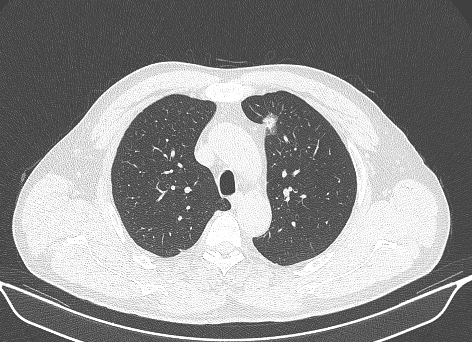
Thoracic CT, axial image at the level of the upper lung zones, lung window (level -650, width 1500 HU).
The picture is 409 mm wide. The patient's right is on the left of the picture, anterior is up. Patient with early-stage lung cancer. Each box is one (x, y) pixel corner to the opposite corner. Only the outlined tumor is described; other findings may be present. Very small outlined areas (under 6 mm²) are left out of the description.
- Findings: Nodule in the upper left lung, anteriorly, about 21 by 16 mm in this plane.
- Position: It lies within (262, 113) to (278, 135).
- Impression: In keeping with the known early-stage lung cancer.